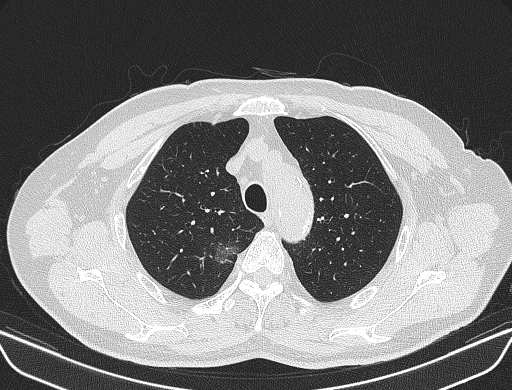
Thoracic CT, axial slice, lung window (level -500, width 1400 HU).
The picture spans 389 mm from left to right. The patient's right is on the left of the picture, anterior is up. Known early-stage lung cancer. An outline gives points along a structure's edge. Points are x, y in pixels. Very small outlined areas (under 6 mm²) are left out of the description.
On this image: There is a nodule in the upper right lung, posteriorly, measuring about 1.9 x 1.7 cm on this slice. Its outline runs through 219,244 227,245 230,244 239,250 236,257 233,258 227,264 222,264 217,261 215,248.
Summary: In keeping with the known early-stage lung cancer.